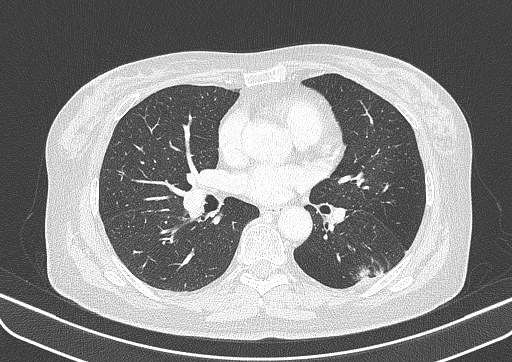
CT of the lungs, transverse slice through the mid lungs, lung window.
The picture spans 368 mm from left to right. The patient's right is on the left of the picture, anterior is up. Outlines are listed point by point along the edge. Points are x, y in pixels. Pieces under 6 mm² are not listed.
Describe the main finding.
There is a lesion within the mid left lung, toward the back, measuring about 18 by 13 mm on this slice. This slice lies near the upper end of the tumor.
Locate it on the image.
Its outline runs through (367, 266) (371, 266) (373, 269) (379, 268) (382, 272) (382, 276) (381, 277) (377, 276) (375, 279) (372, 279) (370, 282) (364, 283) (362, 279) (358, 278) (358, 275) (360, 271) (365, 270).